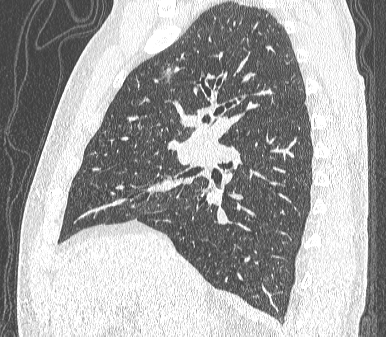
CT of the lungs, sagittal reformat of the right lung, lung window.
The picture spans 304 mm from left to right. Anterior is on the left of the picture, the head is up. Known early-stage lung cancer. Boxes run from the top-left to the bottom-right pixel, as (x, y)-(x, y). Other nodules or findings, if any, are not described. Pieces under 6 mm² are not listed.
This plane shows a nodule within the upper right lung, with aerated lung around it, toward the front, about 2.0 x 1.4 cm. Its bounding box is (158, 65)-(179, 80). In keeping with the known early-stage lung cancer.